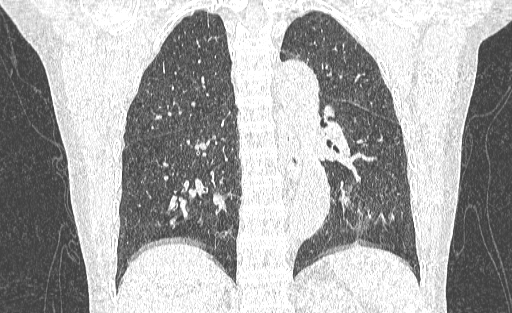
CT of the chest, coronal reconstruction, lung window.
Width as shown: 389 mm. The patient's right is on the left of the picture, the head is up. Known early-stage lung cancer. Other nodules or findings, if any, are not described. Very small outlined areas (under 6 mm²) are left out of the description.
FINDINGS: This plane shows a nodule within the lower right lung, with aerated lung around it, about 1.8 x 1.0 cm. This plane passes near the tumor's edge.